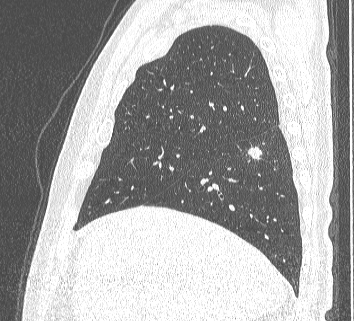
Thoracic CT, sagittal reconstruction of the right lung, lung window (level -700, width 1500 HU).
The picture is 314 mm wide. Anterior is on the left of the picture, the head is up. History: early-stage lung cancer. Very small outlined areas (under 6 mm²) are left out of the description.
On this image: A solid nodule is seen in the mid right lung, surrounded by aerated lung, posteriorly; it measures about 18 x 16 mm here.
Summary: In keeping with the known early-stage lung cancer.